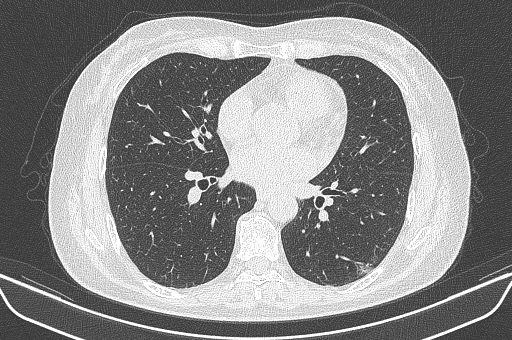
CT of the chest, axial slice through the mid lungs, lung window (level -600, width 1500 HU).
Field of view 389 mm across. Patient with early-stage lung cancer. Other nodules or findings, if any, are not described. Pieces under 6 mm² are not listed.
Pure ground-glass nodule within the mid left lung, posteriorly, about 2.2 x 1.5 cm in this plane. This is the known early-stage lung cancer.